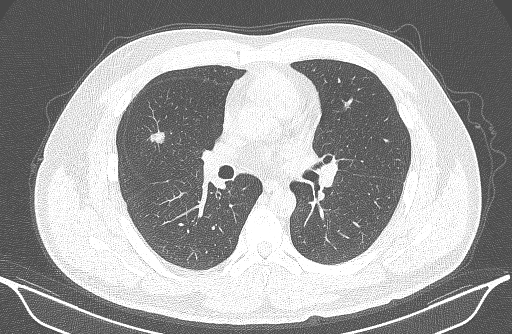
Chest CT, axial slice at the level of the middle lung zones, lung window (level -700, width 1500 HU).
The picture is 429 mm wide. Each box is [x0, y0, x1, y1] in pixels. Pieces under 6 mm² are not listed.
A solid nodule is seen in the mid right lung, surrounded by aerated lung; it measures about 15 x 12 mm here. It lies within [149, 131, 165, 144]. Suspicious for primary lung cancer.